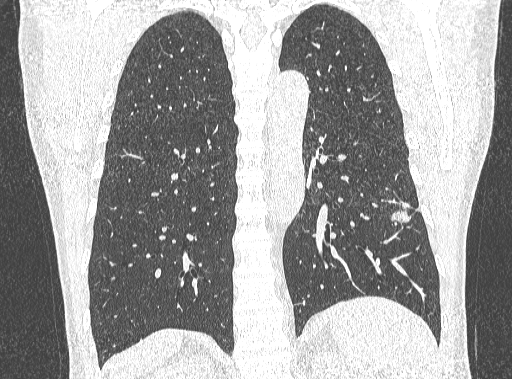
CT of the chest, coronal reformat, lung window settings.
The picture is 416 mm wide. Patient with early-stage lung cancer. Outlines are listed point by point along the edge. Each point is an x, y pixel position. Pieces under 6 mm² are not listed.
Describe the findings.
This plane shows a nodule in the left lung, surrounded by aerated lung, about 18 by 17 mm. This is the known early-stage lung cancer.
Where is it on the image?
Its outline runs through 401,206 407,207 407,212 410,214 410,221 409,222 392,222 391,221 391,212 398,210 399,207.